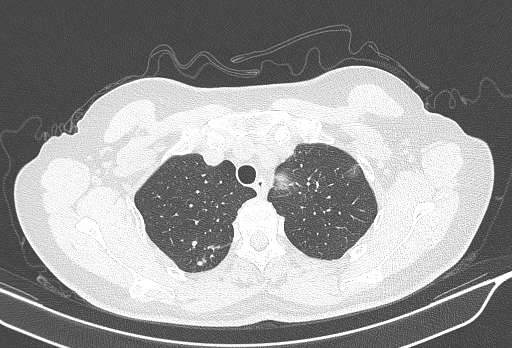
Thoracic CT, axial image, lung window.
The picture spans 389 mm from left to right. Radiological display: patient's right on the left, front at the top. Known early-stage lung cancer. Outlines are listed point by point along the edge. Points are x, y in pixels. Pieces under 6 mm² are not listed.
FINDINGS: There is a nodule within the upper left lung, toward the front, measuring about 11 by 10 mm on this slice. This slice lies near the upper end of the tumor. Its outline runs through (351, 165) (357, 165) (359, 167) (360, 171) (358, 175) (356, 176) (348, 175) (347, 172).